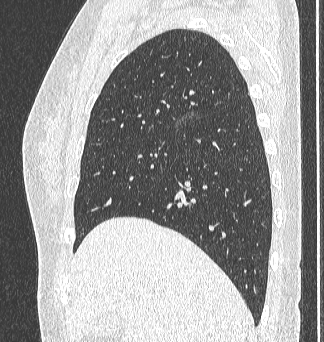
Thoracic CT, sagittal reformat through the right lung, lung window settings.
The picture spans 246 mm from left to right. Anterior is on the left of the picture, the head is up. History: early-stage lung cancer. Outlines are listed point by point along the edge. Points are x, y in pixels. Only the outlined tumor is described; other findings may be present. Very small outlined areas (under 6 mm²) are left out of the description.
Findings: A nodule is seen within the mid right lung, with aerated lung around it; it measures about 22 by 11 mm here. Its edge follows 187,109 189,109 190,111 192,109 194,112 197,112 198,116 194,117 193,120 187,120 185,122 184,127 178,131 175,128 176,118 179,118 180,116 182,116.
Impression: This is the known early-stage lung cancer.